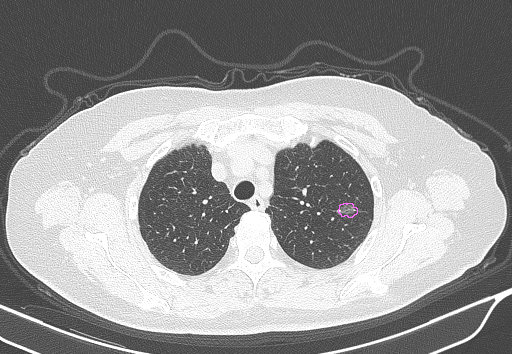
Thoracic CT, axial image, lung window (level -650, width 1500 HU).
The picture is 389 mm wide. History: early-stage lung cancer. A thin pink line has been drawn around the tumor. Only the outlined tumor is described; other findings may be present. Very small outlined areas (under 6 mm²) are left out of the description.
{"findings": "There is a nodule within the upper left lung, with aerated lung around it, measuring about 14 by 10 mm on this slice.", "impression": "In keeping with the known early-stage lung cancer."}